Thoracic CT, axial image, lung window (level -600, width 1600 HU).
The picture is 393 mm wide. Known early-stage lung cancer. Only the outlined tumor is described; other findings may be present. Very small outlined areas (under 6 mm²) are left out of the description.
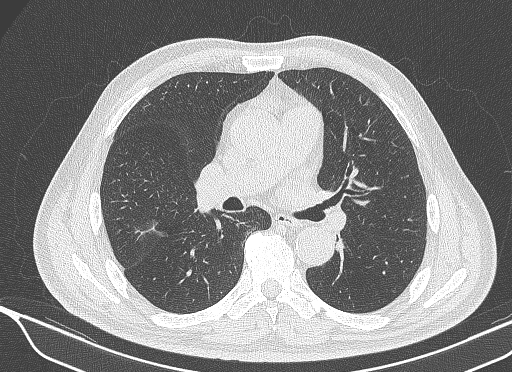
Nodule within the mid right lung, with aerated lung around it, about 24 by 18 mm in this plane. In keeping with the known early-stage lung cancer.